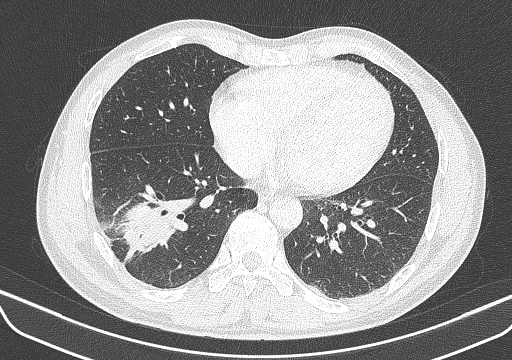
CT of the lungs, axial slice at the level of the lower lung zones, lung window.
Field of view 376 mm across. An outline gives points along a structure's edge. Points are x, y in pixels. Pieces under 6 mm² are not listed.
{"findings": "This slice shows a solid mass in the lower right lung, toward the back, about 41 x 36 mm.", "position": "(138, 204) (160, 206) (161, 209) (159, 212) (169, 217) (173, 222) (171, 231) (166, 238) (157, 244) (154, 243) (146, 251) (137, 247) (128, 247) (124, 244) (121, 238) (122, 231) (120, 225) (123, 220) (123, 212) (129, 206) (132, 205) (135, 207).", "impression": "Suspicious for primary lung cancer."}